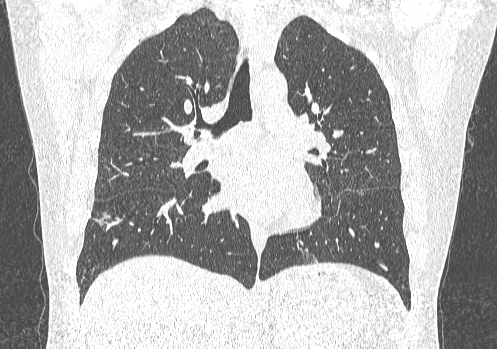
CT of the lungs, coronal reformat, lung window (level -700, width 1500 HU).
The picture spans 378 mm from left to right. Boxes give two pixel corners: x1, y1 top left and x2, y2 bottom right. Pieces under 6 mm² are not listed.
FINDINGS: Nodule in the lower right lung, surrounded by aerated lung, about 1.3 x 1.1 cm in this plane. Location on the image: x1=99 y1=211 x2=110 y2=225.
IMPRESSION: Primary lung cancer should be considered.